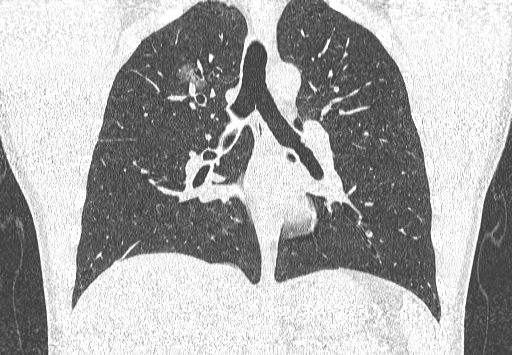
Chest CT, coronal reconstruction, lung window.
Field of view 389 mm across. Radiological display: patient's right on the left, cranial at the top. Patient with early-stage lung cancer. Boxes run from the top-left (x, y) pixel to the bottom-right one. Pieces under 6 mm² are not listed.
A nodule is seen within the upper right lung, with aerated lung around it; it measures about 2.6 x 2.1 cm here. Location on the image: (178, 61) to (207, 89). In keeping with the known early-stage lung cancer.